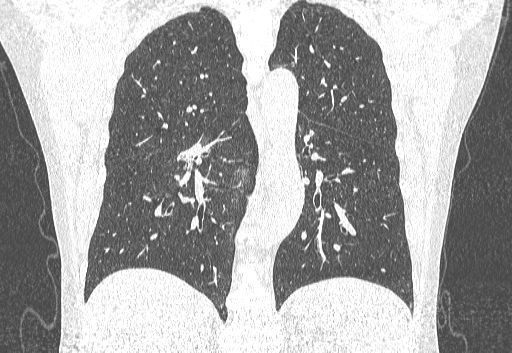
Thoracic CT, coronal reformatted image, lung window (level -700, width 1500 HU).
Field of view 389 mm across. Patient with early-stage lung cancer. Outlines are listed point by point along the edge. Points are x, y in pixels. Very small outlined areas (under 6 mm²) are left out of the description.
Description: This plane shows a lesion in the mid right lung, about 21 by 18 mm. Only the margin of the tumor lies in this plane. Outline: (192, 147) (196, 153) (199, 153) (202, 155) (203, 160) (199, 164) (195, 165) (188, 164) (187, 169) (186, 169) (186, 165) (184, 162) (177, 161) (177, 155) (182, 154) (183, 151) (185, 150) (188, 151).